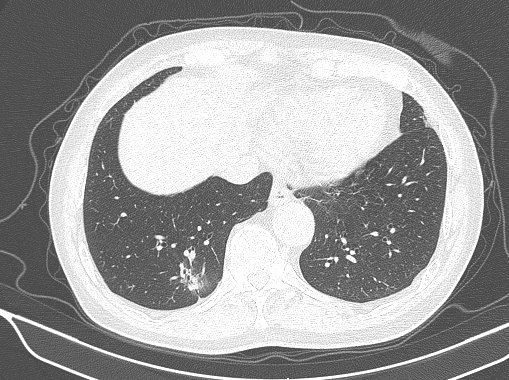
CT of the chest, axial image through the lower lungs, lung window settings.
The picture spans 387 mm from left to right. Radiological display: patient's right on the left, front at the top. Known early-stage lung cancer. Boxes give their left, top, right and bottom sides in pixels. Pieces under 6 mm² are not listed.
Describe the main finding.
This slice shows a nodule in the lower right lung, surrounded by aerated lung, posteriorly, about 1.8 x 1.3 cm. In keeping with the known early-stage lung cancer.
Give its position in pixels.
It lies within left=182, top=274, right=200, bottom=295.